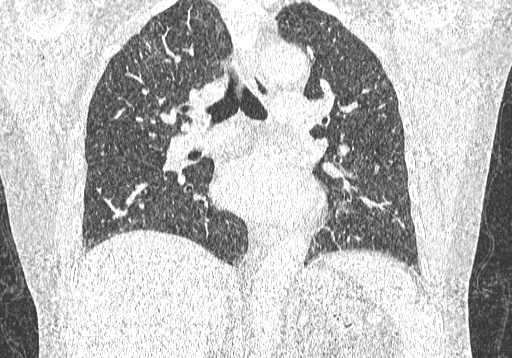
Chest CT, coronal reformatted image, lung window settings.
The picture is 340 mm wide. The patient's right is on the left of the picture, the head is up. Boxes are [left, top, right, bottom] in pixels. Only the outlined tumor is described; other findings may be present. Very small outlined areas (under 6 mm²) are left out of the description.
On this image: A lesion is seen within the upper right lung, with aerated lung around it; it measures about 5 x 5 mm here. This plane passes near the tumor's edge. It lies within [153, 50, 159, 55].